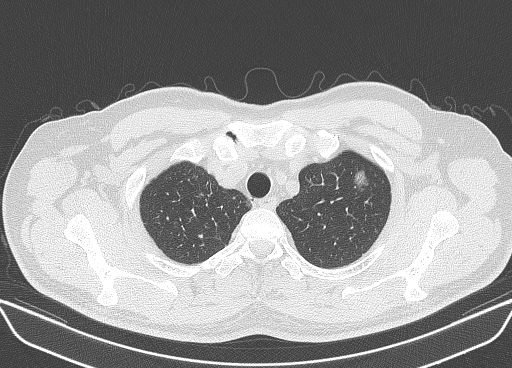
CT of the lungs, axial slice through the upper lungs, lung window settings.
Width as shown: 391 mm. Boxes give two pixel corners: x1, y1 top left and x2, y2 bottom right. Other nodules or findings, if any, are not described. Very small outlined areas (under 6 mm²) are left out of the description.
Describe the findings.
There is a nodule within the upper left lung, with aerated lung around it, toward the front, measuring about 1.9 x 1.3 cm on this slice. Concerning for primary lung cancer.
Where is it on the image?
It lies within x1=353 y1=170 x2=368 y2=193.